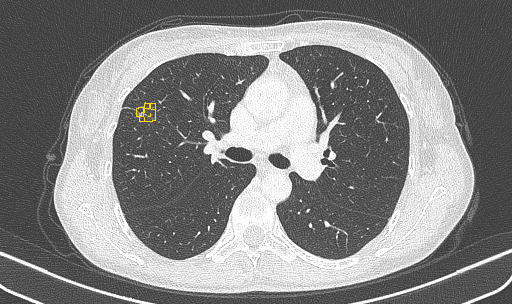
CT of the chest, axial slice, lung window settings.
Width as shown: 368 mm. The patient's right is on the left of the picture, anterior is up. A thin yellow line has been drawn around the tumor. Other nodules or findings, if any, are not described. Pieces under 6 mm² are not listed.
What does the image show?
The outlined tumor is cut in three separate parts on this slice. The tumor lies in the mid right lung, surrounded by aerated lung. Part 1 measures about 16 by 10 mm. Part 2 measures about 7 by 5 mm. Part 3 measures about 4 x 4 mm. This slice lies near the lower end of the tumor.